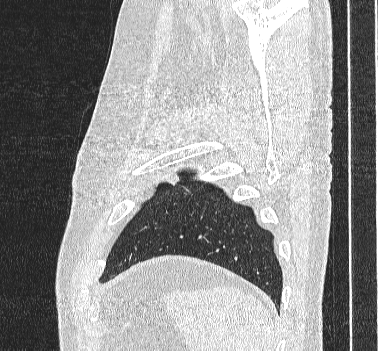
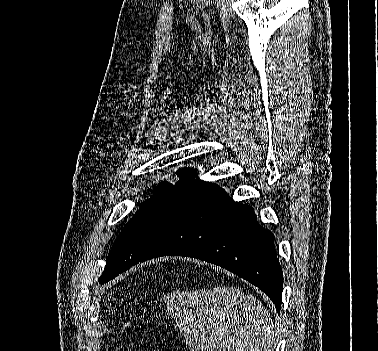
Chest CT, sagittal reformat of the left lung, shown in a lung window and a soft-tissue window.
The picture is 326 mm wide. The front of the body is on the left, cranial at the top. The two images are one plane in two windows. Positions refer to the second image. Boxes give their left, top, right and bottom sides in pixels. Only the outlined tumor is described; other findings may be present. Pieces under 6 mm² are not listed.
The outlined tumor is cut in two separate parts on this plane. The tumor lies within the left lung. Part 1 measures about 17 by 13 mm. Part 2 measures about 11 by 7 mm. Part 1. Location on the image: left=165, top=172, right=181, bottom=186. Part 2. Position: left=153, top=173, right=163, bottom=181. Concerning for primary lung cancer.